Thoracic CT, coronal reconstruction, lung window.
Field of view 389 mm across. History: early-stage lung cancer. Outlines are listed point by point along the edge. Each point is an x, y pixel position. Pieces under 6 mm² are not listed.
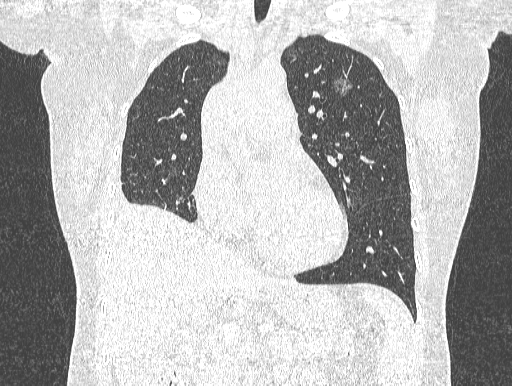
Findings: This plane shows a nodule within the upper left lung, with aerated lung around it, about 20 x 17 mm. Its outline runs through (340, 72) (346, 72) (347, 74) (350, 72) (351, 74) (351, 77) (349, 80) (353, 86) (353, 90) (350, 96) (341, 96) (339, 91) (335, 90) (335, 80) (337, 76) (340, 74).
Summary: This is the known early-stage lung cancer.